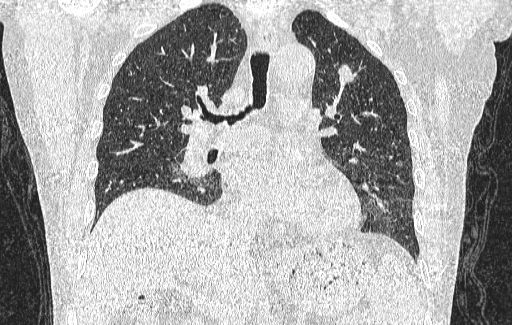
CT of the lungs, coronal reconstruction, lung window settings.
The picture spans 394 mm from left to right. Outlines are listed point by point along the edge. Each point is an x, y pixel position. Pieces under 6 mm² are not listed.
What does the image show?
A solid nodule is seen within the upper left lung, with aerated lung around it; it measures about 18 x 16 mm here. Primary lung cancer should be considered.
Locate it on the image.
Its edge follows (343, 64) (348, 64) (349, 66) (351, 66) (351, 69) (355, 71) (354, 82) (351, 82) (349, 85) (341, 85) (339, 82) (340, 78) (338, 74) (338, 69).